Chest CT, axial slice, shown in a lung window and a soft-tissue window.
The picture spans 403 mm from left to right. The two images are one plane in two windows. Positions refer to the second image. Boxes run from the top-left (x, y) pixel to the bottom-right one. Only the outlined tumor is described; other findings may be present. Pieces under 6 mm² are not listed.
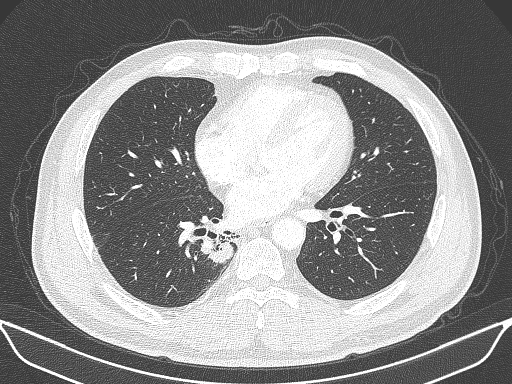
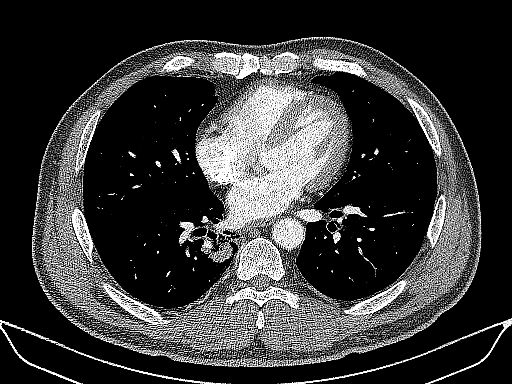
This slice shows a lesion in the right lung, posteriorly, about 21 x 16 mm. It has a median density of about 50 HU. Location on the image: (208, 243) to (232, 264). Concerning for primary lung cancer.